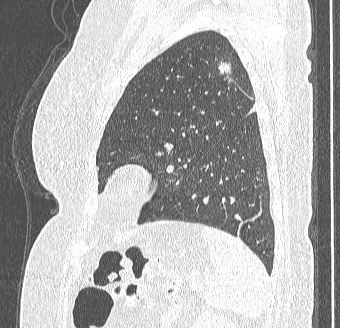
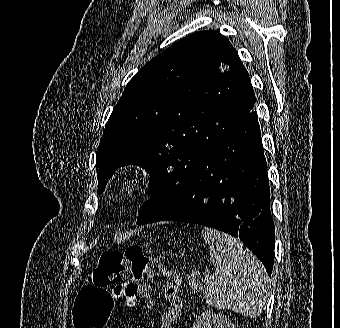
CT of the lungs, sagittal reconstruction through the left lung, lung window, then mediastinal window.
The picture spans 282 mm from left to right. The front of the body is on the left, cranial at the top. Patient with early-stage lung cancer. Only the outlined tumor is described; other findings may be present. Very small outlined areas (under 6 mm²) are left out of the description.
There is a solid nodule within the upper left lung, with aerated lung around it, toward the back, measuring about 1.6 x 1.2 cm on this plane. In keeping with the known early-stage lung cancer.